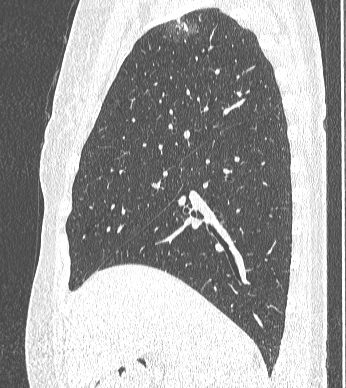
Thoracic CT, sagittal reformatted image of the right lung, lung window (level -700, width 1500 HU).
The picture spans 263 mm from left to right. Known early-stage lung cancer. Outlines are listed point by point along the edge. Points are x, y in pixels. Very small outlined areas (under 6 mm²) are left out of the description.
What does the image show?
Lesion in the upper right lung, about 2.6 x 2.0 cm in this plane. This is the known early-stage lung cancer.
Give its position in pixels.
Its edge follows 180,16 186,16 189,21 192,18 195,18 198,21 198,27 195,29 195,33 192,38 188,38 185,42 180,41 173,42 171,40 171,36 167,32 167,29 168,26 170,26 175,20 178,20.